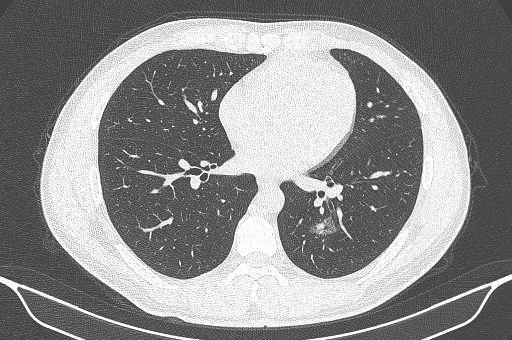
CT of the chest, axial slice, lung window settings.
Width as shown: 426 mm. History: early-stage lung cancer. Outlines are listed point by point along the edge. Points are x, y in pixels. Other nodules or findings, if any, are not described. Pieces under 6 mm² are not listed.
This slice shows a nodule in the mid left lung, surrounded by aerated lung, toward the back, about 25 x 15 mm. Its outline runs through 329,217 332,218 333,220 332,224 334,226 335,225 338,226 335,233 331,232 328,234 326,233 321,235 317,233 314,234 310,232 310,226. In keeping with the known early-stage lung cancer.